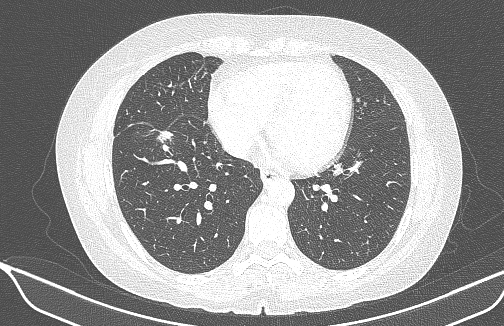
CT of the lungs, series of 5 axial images, cranial to caudal, lung window.
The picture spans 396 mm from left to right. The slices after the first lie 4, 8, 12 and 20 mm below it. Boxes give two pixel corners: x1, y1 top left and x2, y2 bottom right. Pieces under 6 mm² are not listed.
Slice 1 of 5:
There is a nodule in the lower right lung, surrounded by aerated lung, measuring about 17 x 10 mm on this slice. The tumor is larger on the slices below. Location on the image: x1=152 y1=129 x2=172 y2=142.
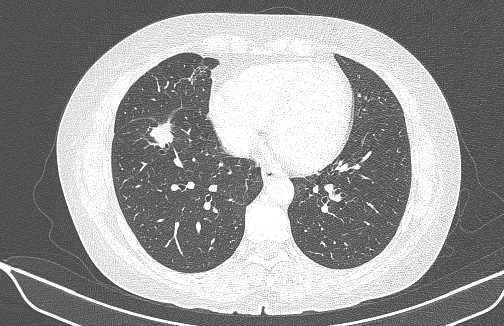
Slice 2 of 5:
The solid nodule measures about 22 x 20 mm here. Position: x1=151 y1=122 x2=177 y2=148.
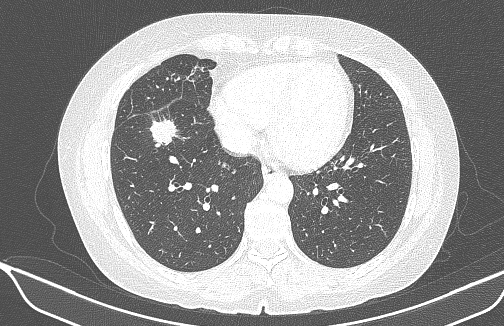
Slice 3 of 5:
It measures about 2.5 x 2.4 cm on this slice. Its bounding box is x1=149 y1=118 x2=178 y2=147.
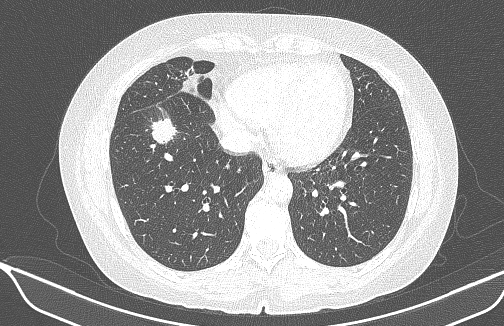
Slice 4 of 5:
At this level it is about 2.3 x 2.0 cm. It lies within x1=151 y1=118 x2=177 y2=142.
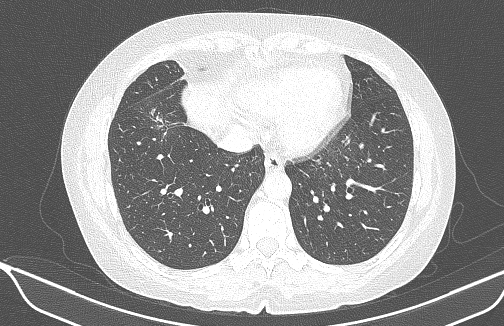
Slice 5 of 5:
It measures about 14 x 9 mm on this slice. This slice lies near the lower end of the tumor. Position: x1=156 y1=118 x2=167 y2=134.
Summary: The solid nodule measures 2.5 x 2.4 cm at its widest and spans 25 mm craniocaudally. Concerning for primary lung cancer.